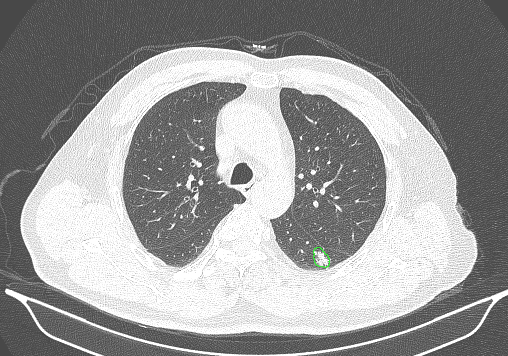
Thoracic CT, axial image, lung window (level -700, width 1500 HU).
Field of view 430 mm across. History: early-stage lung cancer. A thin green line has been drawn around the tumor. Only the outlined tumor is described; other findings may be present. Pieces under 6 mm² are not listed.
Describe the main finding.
Solid nodule within the left lung, with aerated lung around it, toward the back, about 18 x 12 mm in this plane. In keeping with the known early-stage lung cancer.